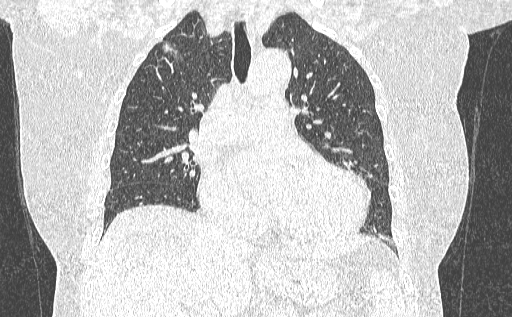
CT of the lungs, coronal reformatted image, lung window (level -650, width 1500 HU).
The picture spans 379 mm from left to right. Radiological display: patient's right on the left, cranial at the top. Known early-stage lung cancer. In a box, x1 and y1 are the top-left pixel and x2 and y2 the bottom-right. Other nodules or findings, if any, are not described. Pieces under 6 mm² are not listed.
This plane shows a lesion within the upper right lung, with aerated lung around it, about 1.8 x 1.2 cm. Its bounding box is x1=164 y1=41 x2=183 y2=58. This is the known early-stage lung cancer.